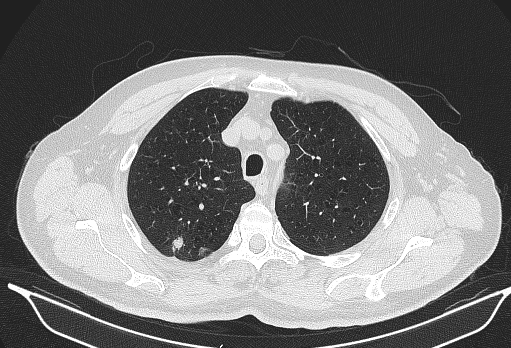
Thoracic CT, transverse slice through the upper lungs, lung window settings.
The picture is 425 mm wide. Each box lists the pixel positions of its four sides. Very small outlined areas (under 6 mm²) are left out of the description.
This slice shows a nodule within the upper right lung, with aerated lung around it, posteriorly, about 1.4 x 1.0 cm. The tumor is larger on the slices below. It lies within left=172, top=237, right=183, bottom=252.